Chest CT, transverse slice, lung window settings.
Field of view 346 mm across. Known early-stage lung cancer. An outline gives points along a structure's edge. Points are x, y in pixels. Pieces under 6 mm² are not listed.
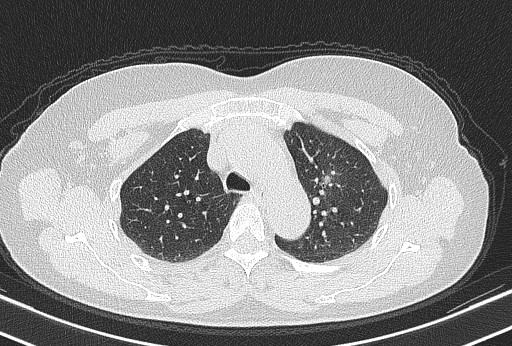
This slice shows a nodule within the upper left lung, with aerated lung around it, about 1.4 x 1.3 cm. Its outline runs through 329,171 332,171 332,185 329,188 325,186 321,187 320,182 322,179 317,178 317,175 322,175 323,173. In keeping with the known early-stage lung cancer.